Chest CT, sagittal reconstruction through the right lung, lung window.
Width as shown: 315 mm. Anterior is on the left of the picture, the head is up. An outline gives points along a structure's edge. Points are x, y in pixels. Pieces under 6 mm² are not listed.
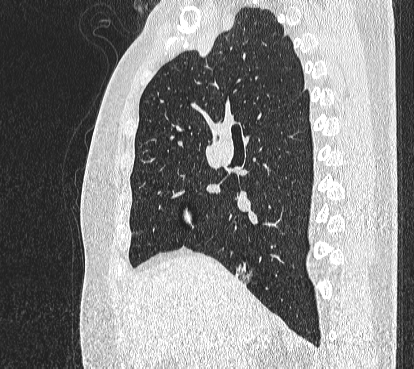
{"findings": "This plane shows a nodule within the lower right lung, about 19 x 14 mm.", "position": "(238, 263) (241, 263) (242, 266) (247, 266) (247, 268) (251, 270) (252, 272) (252, 278) (250, 279) (248, 285) (245, 285) (244, 282) (242, 283) (238, 278) (235, 277) (235, 267) (238, 265).", "impression": "Concerning for primary lung cancer."}